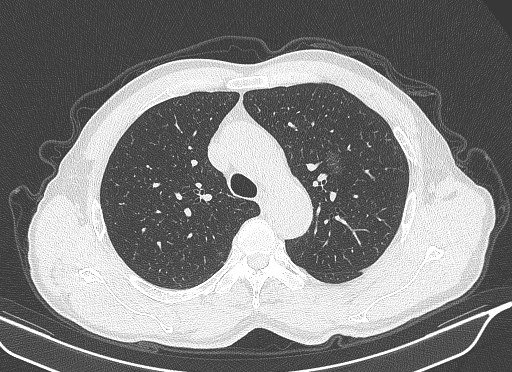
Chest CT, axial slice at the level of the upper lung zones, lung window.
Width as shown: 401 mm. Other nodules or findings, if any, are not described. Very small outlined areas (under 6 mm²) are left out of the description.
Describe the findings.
This slice shows a pure ground-glass nodule in the upper left lung, surrounded by aerated lung, about 2.0 x 1.7 cm. Primary lung cancer should be considered.